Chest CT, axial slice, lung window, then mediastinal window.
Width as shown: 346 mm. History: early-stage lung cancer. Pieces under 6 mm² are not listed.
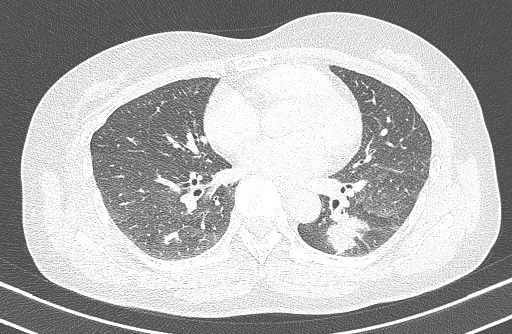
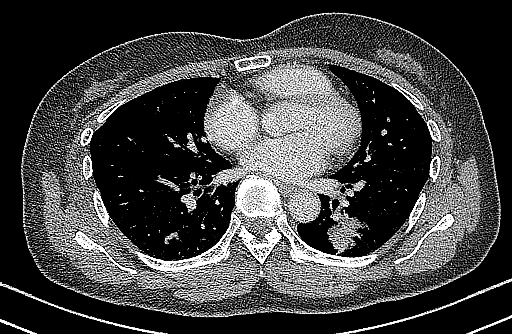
Findings: There is a solid lesion within the left lung, toward the back, measuring about 30 by 22 mm on this slice. It has a median CT number of about 50 HU.
Summary: In keeping with the known early-stage lung cancer.